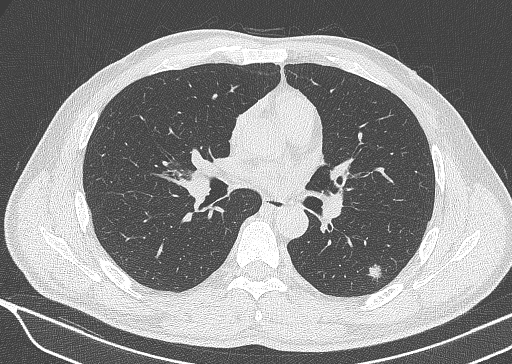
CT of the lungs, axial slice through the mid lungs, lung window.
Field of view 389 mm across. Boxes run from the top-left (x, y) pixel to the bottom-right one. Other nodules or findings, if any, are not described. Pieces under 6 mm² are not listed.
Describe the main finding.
Solid nodule within the mid left lung, with aerated lung around it, posteriorly, about 12 by 10 mm in this plane. Suspicious for primary lung cancer.
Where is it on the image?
Location on the image: (369, 264) to (381, 278).